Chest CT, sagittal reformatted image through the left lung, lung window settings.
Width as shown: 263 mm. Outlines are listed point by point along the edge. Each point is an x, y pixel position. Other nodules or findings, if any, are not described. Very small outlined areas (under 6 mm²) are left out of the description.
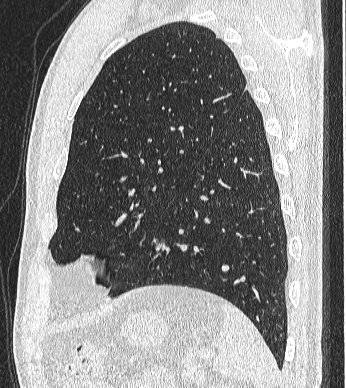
Description: There is a nodule within the lower left lung, with aerated lung around it, measuring about 14 x 10 mm on this plane. Its outline runs through 155,237 158,237 161,241 162,240 164,241 164,249 161,253 158,253 156,250 154,250.
IMPRESSION: Suspicious for primary lung cancer.